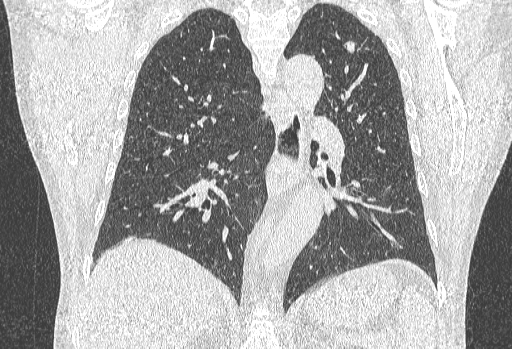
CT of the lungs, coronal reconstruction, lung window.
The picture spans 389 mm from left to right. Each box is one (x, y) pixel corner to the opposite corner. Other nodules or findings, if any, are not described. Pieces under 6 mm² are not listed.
Findings: There is a nodule within the upper left lung, with aerated lung around it, measuring about 1.1 x 1.0 cm on this plane. It lies within (342, 38) to (354, 52).
Impression: Concerning for primary lung cancer.